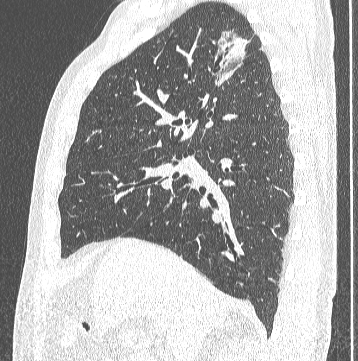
Thoracic CT, sagittal reformatted image through the right lung, lung window settings.
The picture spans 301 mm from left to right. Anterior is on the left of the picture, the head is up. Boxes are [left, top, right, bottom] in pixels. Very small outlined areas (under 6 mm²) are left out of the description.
Findings: This plane shows a mass in the upper right lung, surrounded by aerated lung, toward the back, about 52 x 30 mm. It lies within [211, 30, 249, 88].
Conclusion: Suspicious for primary lung cancer.